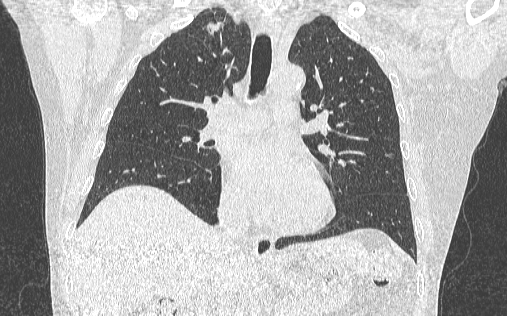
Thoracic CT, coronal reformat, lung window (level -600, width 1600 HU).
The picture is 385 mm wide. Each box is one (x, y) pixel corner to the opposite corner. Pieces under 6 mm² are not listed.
- Findings: A nodule is seen in the upper right lung, surrounded by aerated lung; it measures about 1.8 x 1.2 cm here.
- Position: Its bounding box is (206, 17) to (226, 35).
- Impression: Concerning for primary lung cancer.